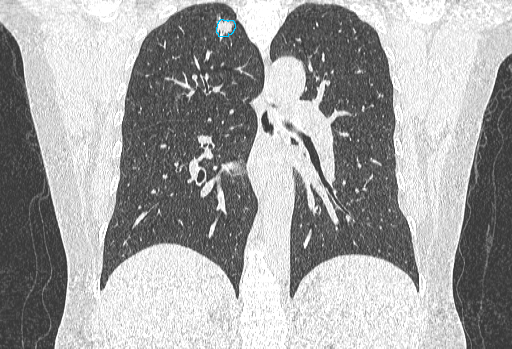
Thoracic CT, coronal reformatted image, lung window.
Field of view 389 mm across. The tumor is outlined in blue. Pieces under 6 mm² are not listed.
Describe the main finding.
This plane shows a solid nodule in the upper right lung, about 15 by 13 mm. Concerning for primary lung cancer.